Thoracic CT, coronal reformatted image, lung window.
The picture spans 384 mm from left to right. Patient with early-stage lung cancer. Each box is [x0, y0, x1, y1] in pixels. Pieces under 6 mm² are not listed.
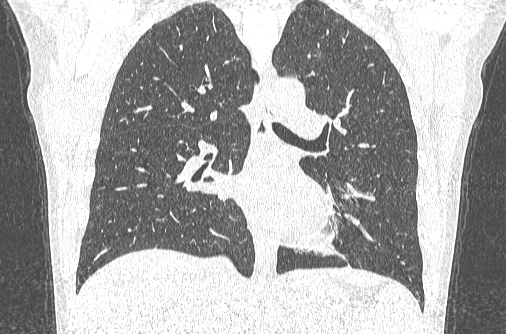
- Findings: This plane shows a nodule within the upper left lung, with aerated lung around it, about 8 x 5 mm.
- Position: It lies within [316, 49, 321, 58].
- Impression: This is the known early-stage lung cancer.